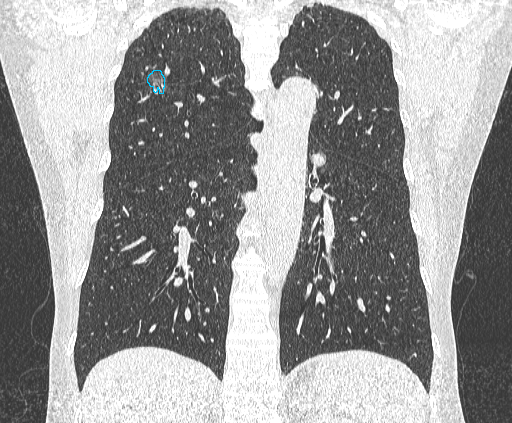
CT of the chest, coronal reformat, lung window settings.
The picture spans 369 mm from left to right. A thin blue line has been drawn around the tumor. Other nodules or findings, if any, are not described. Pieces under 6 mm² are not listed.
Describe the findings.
There is a nodule in the upper right lung, surrounded by aerated lung, measuring about 17 x 12 mm on this plane. Suspicious for primary lung cancer.